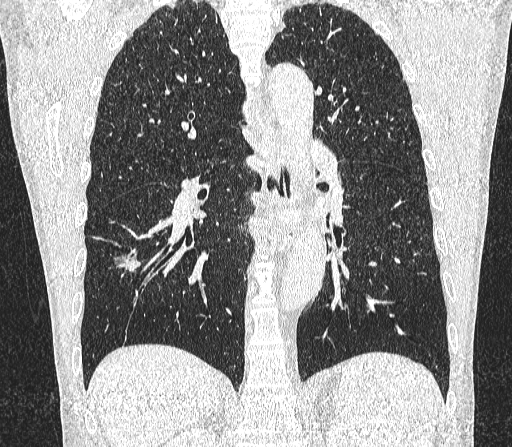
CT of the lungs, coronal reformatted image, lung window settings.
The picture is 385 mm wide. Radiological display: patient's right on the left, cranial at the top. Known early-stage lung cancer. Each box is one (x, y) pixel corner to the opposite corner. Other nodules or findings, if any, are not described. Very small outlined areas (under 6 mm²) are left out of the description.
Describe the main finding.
Solid nodule in the lower right lung, surrounded by aerated lung, about 2.1 x 1.4 cm in this plane. In keeping with the known early-stage lung cancer.
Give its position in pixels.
Its bounding box is (113, 254) to (138, 272).